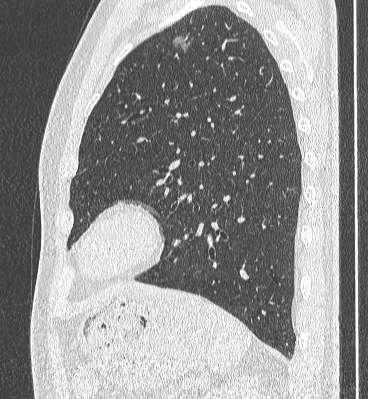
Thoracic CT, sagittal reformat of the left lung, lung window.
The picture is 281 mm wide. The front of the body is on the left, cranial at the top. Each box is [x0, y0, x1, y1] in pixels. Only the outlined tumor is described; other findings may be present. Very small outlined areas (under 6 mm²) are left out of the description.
Nodule in the upper left lung, surrounded by aerated lung, about 16 by 13 mm in this plane. Position: [172, 35, 189, 51]. Concerning for primary lung cancer.